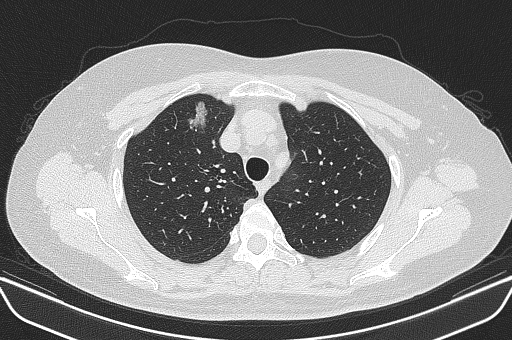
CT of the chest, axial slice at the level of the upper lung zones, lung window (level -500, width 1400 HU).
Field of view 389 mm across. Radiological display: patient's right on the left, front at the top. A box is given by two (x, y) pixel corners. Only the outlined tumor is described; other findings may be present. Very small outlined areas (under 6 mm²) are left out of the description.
Nodule in the upper right lung, surrounded by aerated lung, toward the front, about 2.4 x 1.7 cm in this plane. Location on the image: (186, 100)-(208, 131). Suspicious for primary lung cancer.